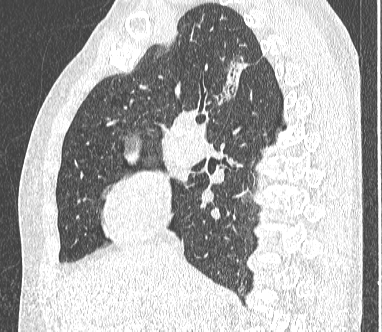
CT of the chest, sagittal reconstruction through the right lung, lung window settings.
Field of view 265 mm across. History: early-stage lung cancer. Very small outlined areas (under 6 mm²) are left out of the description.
Mass within the upper right lung, about 39 x 16 mm in this plane. This is the known early-stage lung cancer.